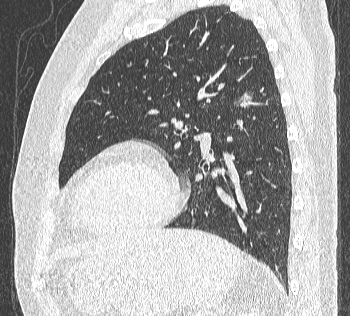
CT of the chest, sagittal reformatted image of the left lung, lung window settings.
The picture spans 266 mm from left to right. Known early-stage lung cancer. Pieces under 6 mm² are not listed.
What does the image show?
A nodule is seen within the left lung, with aerated lung around it, toward the back; it measures about 16 by 10 mm here. This is the known early-stage lung cancer.